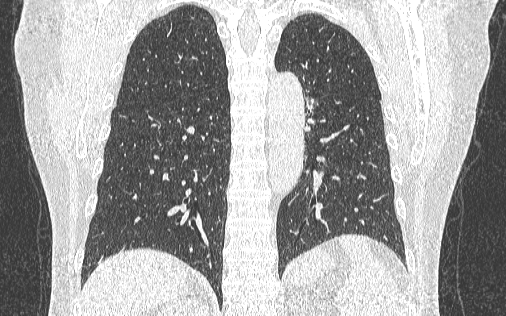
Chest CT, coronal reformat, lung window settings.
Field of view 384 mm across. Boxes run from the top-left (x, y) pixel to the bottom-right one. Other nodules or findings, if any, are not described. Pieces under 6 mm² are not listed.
Findings: Nodule in the left lung, about 11 by 9 mm in this plane. Only the margin of the tumor lies in this plane. Position: (305, 97) to (316, 106).